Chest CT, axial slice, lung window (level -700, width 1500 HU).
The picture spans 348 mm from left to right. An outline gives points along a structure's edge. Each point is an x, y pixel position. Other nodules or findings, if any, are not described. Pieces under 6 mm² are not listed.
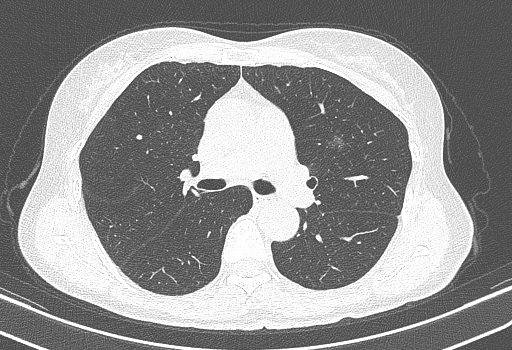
Nodule within the left lung, with aerated lung around it, about 1.1 x 1.0 cm in this plane. Its outline runs through 334,136 344,141 344,144 341,148 335,149 329,146 329,142 332,141. Concerning for primary lung cancer.